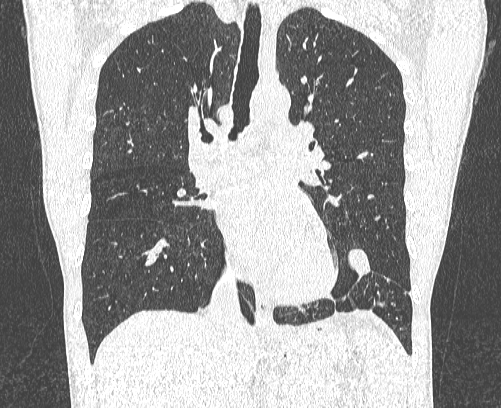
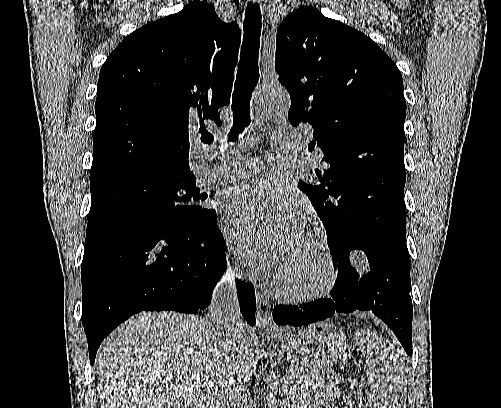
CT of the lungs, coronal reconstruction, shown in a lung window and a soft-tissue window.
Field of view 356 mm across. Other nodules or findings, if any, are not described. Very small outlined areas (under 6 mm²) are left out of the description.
There is a lesion within the lower left lung, with aerated lung around it, measuring about 2.5 x 1.5 cm on this plane. Primary lung cancer should be considered.